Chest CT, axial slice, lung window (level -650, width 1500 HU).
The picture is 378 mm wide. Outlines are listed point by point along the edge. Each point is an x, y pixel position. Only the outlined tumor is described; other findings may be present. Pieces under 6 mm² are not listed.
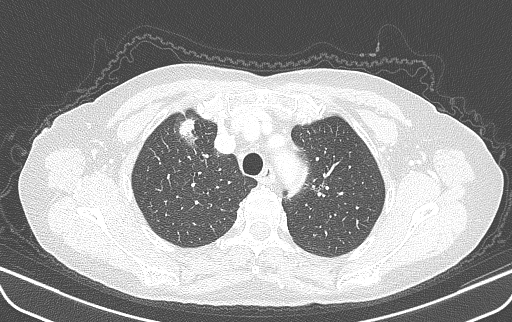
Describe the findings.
This slice shows a lesion in the upper right lung, surrounded by aerated lung, anteriorly, about 18 x 12 mm. The tumor is larger on the slices below.
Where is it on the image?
Its edge follows (185, 118) (188, 118) (194, 123) (193, 125) (195, 127) (194, 130) (195, 136) (192, 140) (190, 139) (188, 140) (184, 137) (180, 131) (179, 124).